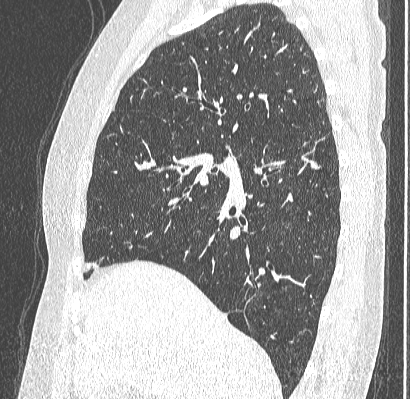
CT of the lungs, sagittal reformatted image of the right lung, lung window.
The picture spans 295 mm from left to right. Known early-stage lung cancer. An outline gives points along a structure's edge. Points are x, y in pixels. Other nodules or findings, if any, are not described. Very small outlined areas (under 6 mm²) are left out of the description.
- Findings: A lesion is seen in the lower right lung, surrounded by aerated lung; it measures about 10 x 5 mm here. This plane passes near the tumor's edge.
- Position: Its outline runs through 252,282 259,282 260,284 259,287 249,288 248,285 251,284.